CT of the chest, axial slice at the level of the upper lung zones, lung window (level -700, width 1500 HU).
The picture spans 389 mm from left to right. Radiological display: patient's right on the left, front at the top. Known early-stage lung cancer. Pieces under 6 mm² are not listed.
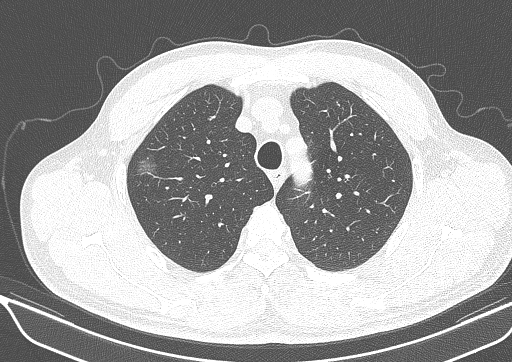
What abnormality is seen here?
Ground-glass nodule within the upper right lung, with aerated lung around it, about 18 by 17 mm in this plane. In keeping with the known early-stage lung cancer.